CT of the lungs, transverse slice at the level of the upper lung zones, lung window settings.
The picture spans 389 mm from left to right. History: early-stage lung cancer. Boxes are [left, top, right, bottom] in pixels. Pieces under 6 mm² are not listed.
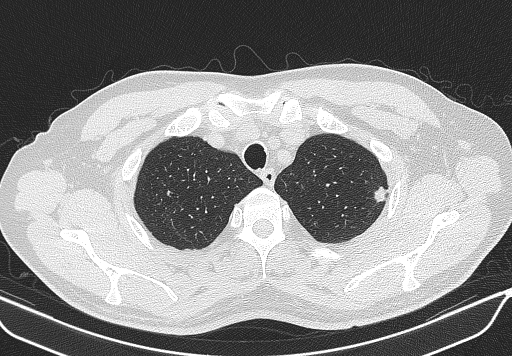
Findings: There is a solid nodule within the upper left lung, measuring about 13 by 11 mm on this slice. Its bounding box is [373, 186, 386, 201].
Impression: In keeping with the known early-stage lung cancer.